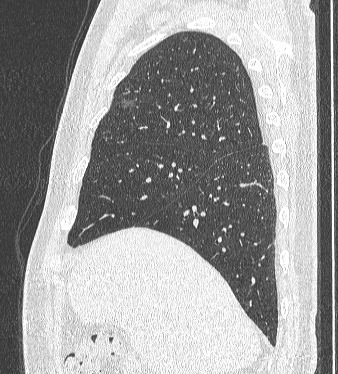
Chest CT, sagittal reformat of the right lung, lung window.
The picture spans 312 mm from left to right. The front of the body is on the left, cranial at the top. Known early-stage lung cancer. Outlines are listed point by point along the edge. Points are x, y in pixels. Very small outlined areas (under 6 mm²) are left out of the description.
Findings: This plane shows a nodule in the right lung, surrounded by aerated lung, toward the front, about 18 x 15 mm. Outline: 131,94 134,95 134,97 139,100 139,102 133,109 131,107 124,107 122,106 122,99 128,98 129,95.
Summary: In keeping with the known early-stage lung cancer.